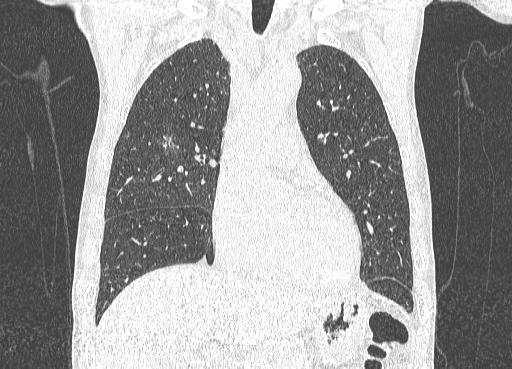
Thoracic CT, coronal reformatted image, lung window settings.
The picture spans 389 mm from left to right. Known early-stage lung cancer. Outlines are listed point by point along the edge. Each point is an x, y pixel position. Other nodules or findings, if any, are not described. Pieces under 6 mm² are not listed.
Description: A lesion is seen in the mid right lung, surrounded by aerated lung; it measures about 19 by 16 mm here. This plane passes near the tumor's edge. Outline: (169, 133) (171, 134) (173, 138) (175, 148) (170, 151) (170, 156) (167, 157) (166, 151) (161, 149) (161, 145) (157, 144) (156, 140) (157, 138) (163, 138) (164, 136) (167, 136).